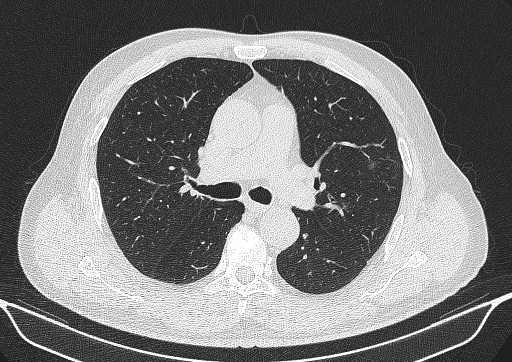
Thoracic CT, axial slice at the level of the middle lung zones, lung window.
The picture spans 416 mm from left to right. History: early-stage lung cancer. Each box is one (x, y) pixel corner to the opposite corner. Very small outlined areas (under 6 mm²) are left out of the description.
There is a nodule in the mid left lung, surrounded by aerated lung, measuring about 11 x 9 mm on this slice. This slice lies near the upper end of the tumor. It lies within (367, 159) to (379, 169).